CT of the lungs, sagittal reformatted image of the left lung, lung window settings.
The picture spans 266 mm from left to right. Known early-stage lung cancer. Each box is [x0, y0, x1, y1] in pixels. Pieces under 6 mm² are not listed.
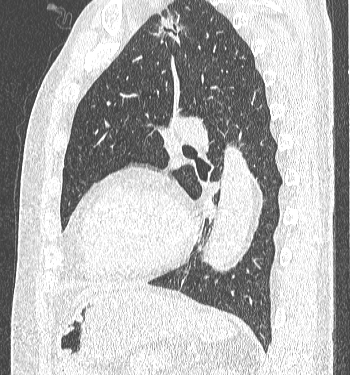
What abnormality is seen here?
Nodule within the upper left lung, with aerated lung around it, about 27 by 25 mm in this plane. This is the known early-stage lung cancer.
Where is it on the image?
Position: [158, 12, 189, 44].